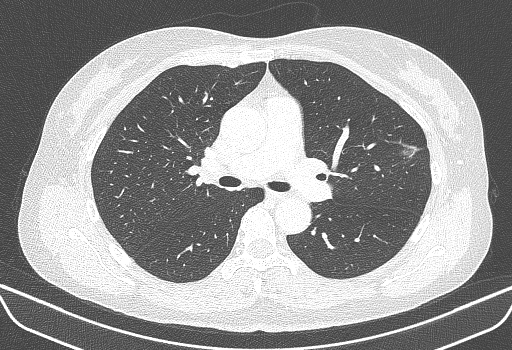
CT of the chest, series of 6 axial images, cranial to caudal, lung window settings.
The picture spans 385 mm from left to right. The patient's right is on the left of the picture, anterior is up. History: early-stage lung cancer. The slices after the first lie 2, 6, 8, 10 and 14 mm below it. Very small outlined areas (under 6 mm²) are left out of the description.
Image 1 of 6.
There is a nodule in the mid left lung, surrounded by aerated lung, measuring about 15 x 13 mm on this slice.
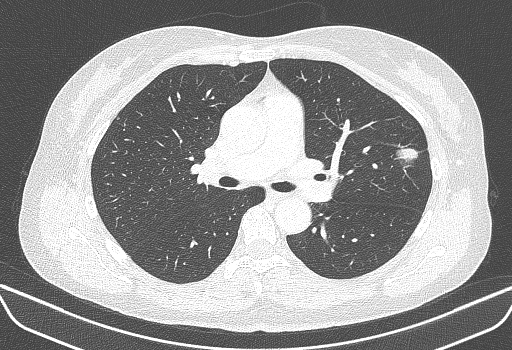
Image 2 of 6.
At this level it is about 1.8 x 1.6 cm.
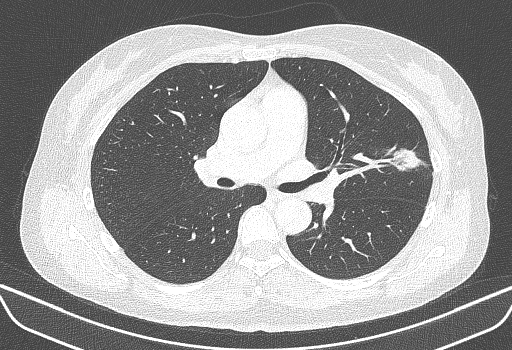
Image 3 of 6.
At this level it is about 2.3 x 1.9 cm.
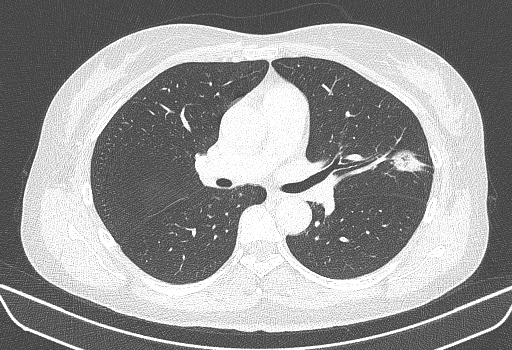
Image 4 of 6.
At this level it is about 25 x 19 mm.
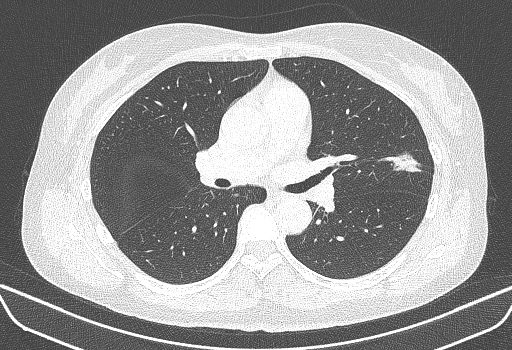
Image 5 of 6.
At this level it is about 25 by 17 mm.
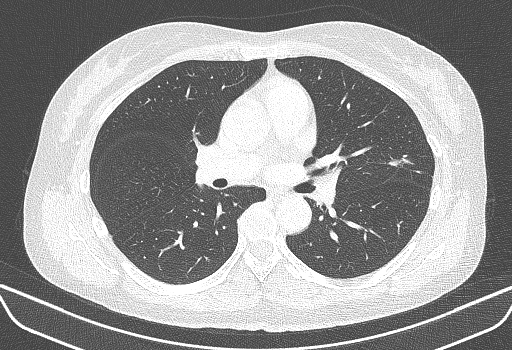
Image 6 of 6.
It measures about 26 by 11 mm on this slice.
IMPRESSION: The solid nodule measures 23 x 19 mm at its widest and spans 19 mm craniocaudally. In keeping with the known early-stage lung cancer.